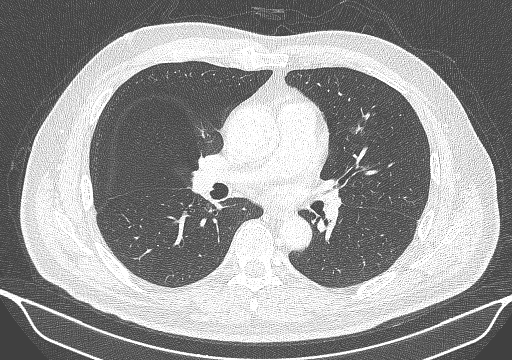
Chest CT, transverse slice at the level of the middle lung zones, lung window.
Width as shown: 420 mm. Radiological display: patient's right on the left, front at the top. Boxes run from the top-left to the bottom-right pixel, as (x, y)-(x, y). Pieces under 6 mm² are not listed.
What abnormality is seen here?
This slice shows a nodule within the mid left lung, with aerated lung around it, anteriorly, about 14 by 13 mm. Concerning for primary lung cancer.
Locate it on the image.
Location on the image: (349, 120)-(365, 134).